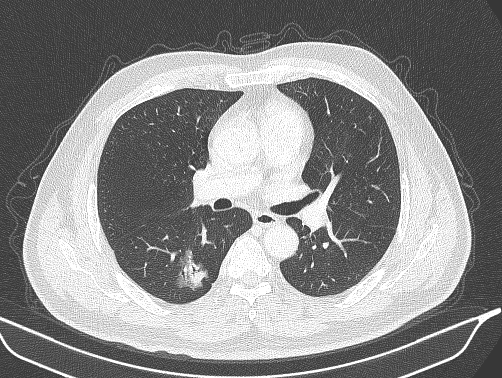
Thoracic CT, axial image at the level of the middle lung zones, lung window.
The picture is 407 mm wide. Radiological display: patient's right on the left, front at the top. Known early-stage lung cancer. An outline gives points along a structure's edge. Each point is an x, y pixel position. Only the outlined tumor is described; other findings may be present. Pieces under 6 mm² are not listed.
Findings: There is a mass within the mid right lung, toward the back, measuring about 34 by 28 mm on this slice. Its outline runs through 188,251 192,252 192,256 195,259 194,262 200,263 207,272 207,278 203,285 198,290 193,292 189,287 178,290 175,288 178,284 177,281 181,271 178,267 178,261 182,259.
Impression: This is the known early-stage lung cancer.